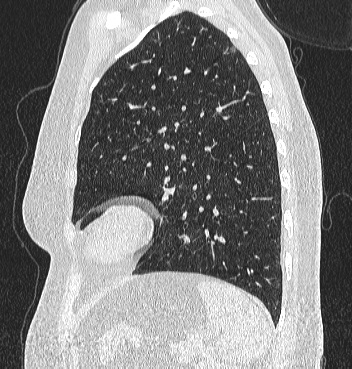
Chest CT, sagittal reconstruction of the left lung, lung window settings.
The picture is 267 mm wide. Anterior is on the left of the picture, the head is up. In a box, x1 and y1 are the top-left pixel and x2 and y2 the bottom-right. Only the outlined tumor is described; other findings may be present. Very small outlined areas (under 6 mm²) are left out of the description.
Description: There is a nodule in the upper left lung, posteriorly, measuring about 8 x 6 mm on this plane. This plane passes near the tumor's edge. Its bounding box is x1=229 y1=45 x2=236 y2=54.